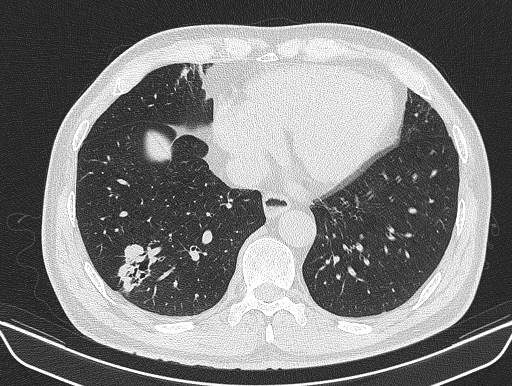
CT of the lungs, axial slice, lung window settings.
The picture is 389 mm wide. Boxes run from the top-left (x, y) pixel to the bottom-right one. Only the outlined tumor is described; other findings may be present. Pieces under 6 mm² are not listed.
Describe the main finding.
This slice shows a solid mass in the lower right lung, surrounded by aerated lung, toward the back, about 38 x 31 mm. Concerning for primary lung cancer.
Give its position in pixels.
Its bounding box is (117, 243) to (158, 290).